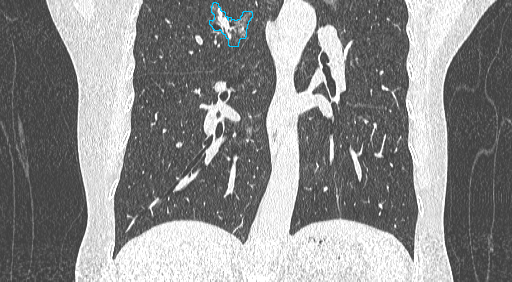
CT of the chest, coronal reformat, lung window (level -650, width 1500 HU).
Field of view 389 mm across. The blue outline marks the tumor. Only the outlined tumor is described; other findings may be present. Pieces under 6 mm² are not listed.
On this image: A mass is seen within the right lung; it measures about 37 x 32 mm here.
Summary: Primary lung cancer should be considered.